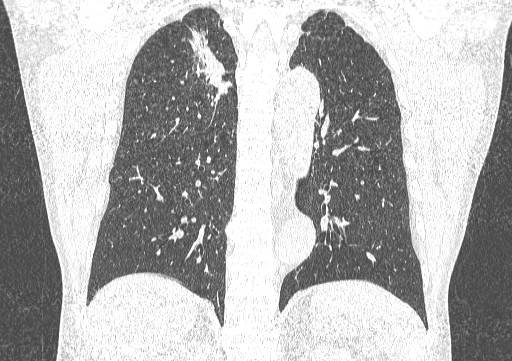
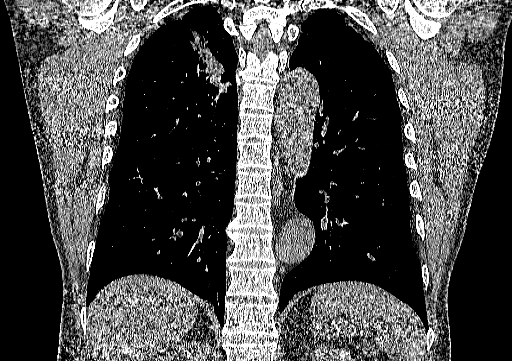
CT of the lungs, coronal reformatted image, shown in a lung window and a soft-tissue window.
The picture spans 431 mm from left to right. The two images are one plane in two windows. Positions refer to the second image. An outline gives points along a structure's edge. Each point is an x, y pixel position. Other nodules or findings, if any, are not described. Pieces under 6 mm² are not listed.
FINDINGS: There is a mass within the upper right lung, measuring about 54 by 30 mm on this plane. Its outline runs through 195,29 205,31 209,50 226,68 225,79 221,87 207,82 204,72 200,75 198,70 195,73 188,70 192,63 193,50 191,44 184,42 184,39 189,39 191,31.
IMPRESSION: Primary lung cancer should be considered.